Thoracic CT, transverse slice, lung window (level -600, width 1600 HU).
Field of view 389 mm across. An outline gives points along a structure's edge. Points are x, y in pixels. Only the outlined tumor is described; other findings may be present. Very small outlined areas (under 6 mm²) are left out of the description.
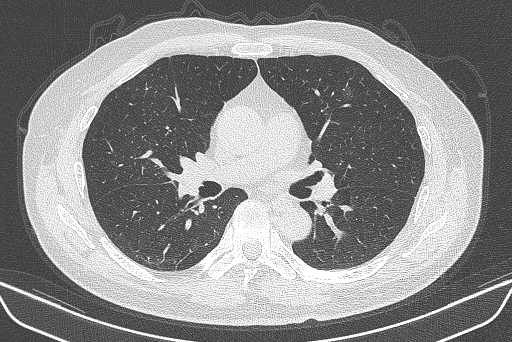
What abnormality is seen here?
There is a nodule within the mid left lung, with aerated lung around it, toward the front, measuring about 14 by 10 mm on this slice. The tumor is larger on the slices above.
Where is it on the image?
Outline: 348,84 355,87 356,95 354,100 346,98.